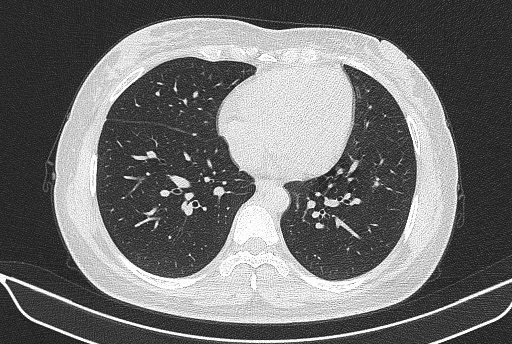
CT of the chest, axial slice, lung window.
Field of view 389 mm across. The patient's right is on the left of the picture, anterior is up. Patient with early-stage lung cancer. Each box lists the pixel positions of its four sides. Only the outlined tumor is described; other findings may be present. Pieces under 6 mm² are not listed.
{"findings": "Nodule in the left lung, surrounded by aerated lung, about 10 x 9 mm in this plane. The tumor is larger on the slices above.", "position": "left=373, top=176, right=383, bottom=188."}